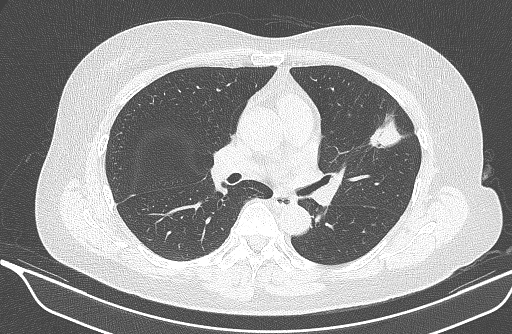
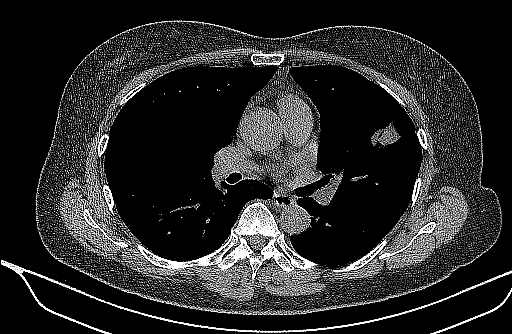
Thoracic CT, axial slice at the level of the middle lung zones, lung window, then mediastinal window.
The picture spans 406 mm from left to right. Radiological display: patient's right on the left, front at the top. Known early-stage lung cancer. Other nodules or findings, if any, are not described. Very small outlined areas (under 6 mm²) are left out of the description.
On this image: This slice shows a solid mass within the mid left lung, with aerated lung around it, about 31 x 24 mm.
Summary: This is the known early-stage lung cancer.